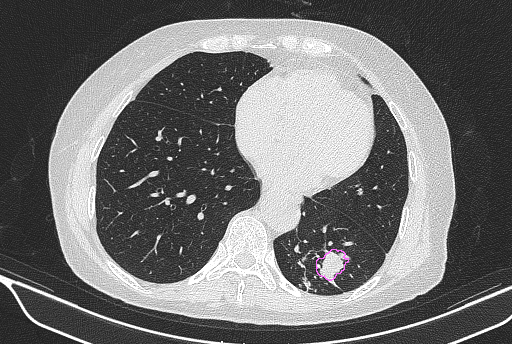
CT of the chest, axial image, lung window settings.
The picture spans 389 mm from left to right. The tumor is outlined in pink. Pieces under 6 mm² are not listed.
This slice shows a lesion in the lower left lung, surrounded by aerated lung, toward the back, about 25 by 21 mm. This slice lies near the lower end of the tumor.